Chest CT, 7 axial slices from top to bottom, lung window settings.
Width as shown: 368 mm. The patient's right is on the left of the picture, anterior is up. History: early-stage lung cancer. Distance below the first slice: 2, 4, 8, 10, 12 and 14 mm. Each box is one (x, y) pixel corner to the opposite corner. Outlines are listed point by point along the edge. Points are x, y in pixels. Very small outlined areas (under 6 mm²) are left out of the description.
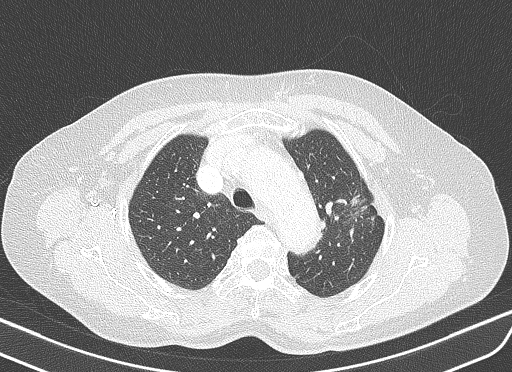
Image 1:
Nodule in the upper left lung, surrounded by aerated lung, about 16 x 14 mm in this plane. Its outline runs through 355,197 362,197 362,201 366,203 366,206 363,207 365,208 365,211 362,211 361,212 362,215 360,216 356,215 359,214 357,211 354,211 354,208 358,209 359,208 357,205 351,202 346,203 346,200 353,199.
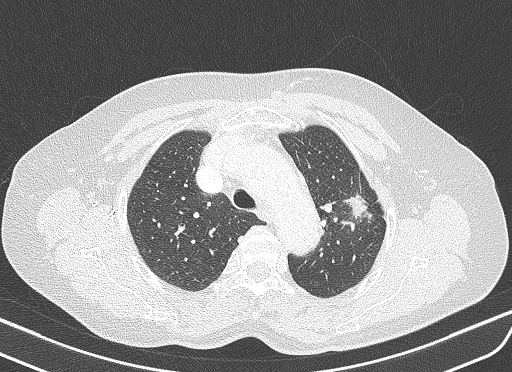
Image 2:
It measures about 24 by 17 mm on this slice. Location on the image: (344, 194) to (371, 219).
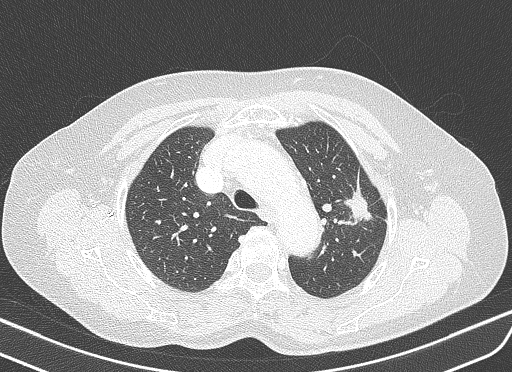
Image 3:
The solid nodule measures about 2.4 x 2.0 cm here. It lies within (344, 192) to (371, 224).
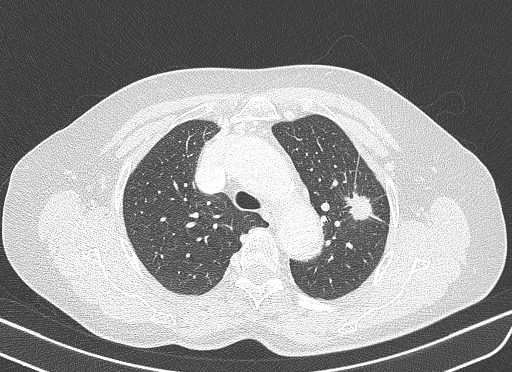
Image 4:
At this level it is about 24 by 20 mm. It lies within (344, 193) to (373, 220).
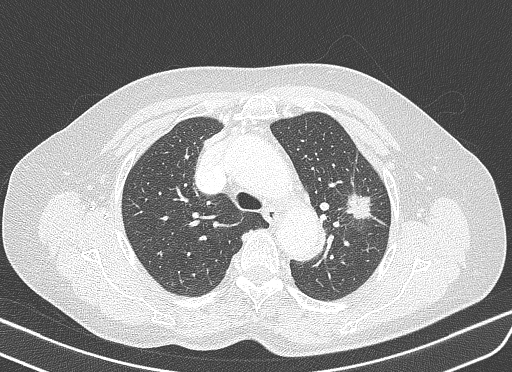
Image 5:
At this level it is about 2.4 x 1.9 cm. It lies within (344, 194) to (371, 219).
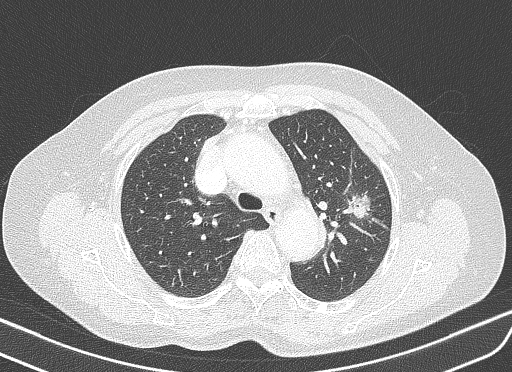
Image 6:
At this level it is about 23 x 18 mm. Position: (344, 196) to (371, 218).
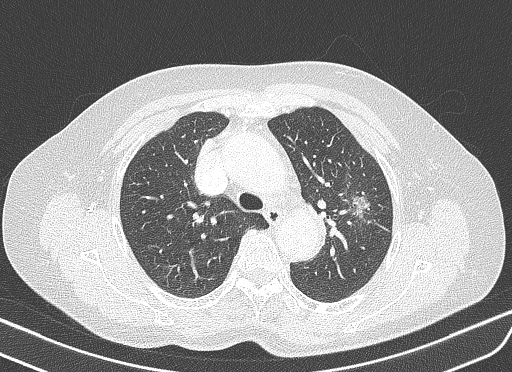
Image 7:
The solid nodule measures about 2.0 x 1.7 cm here. Position: (346, 198) to (371, 219).
Conclusion: Solid nodule measuring 2.4 x 2.0 cm on its widest slice and 18 mm from top to bottom, volume about 3.9 mL. In keeping with the known early-stage lung cancer.